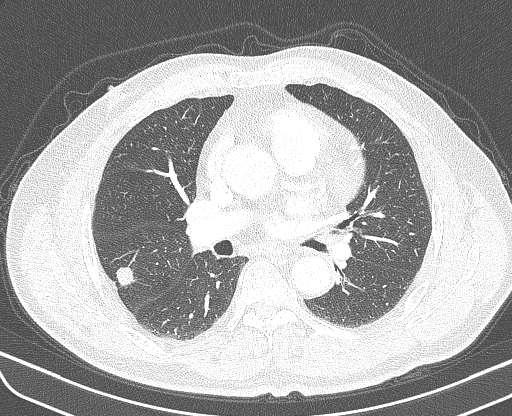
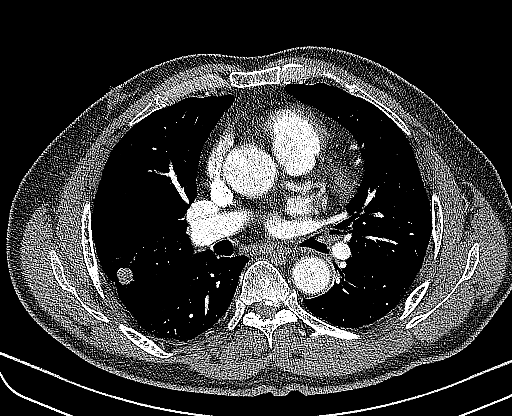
Thoracic CT, axial image through the mid lungs, lung window, then mediastinal window.
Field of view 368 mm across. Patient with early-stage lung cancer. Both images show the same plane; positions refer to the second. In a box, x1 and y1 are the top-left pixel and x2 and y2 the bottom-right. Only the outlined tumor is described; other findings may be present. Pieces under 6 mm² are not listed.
Solid nodule within the mid right lung, with aerated lung around it, posteriorly, about 17 by 15 mm in this plane. It has a median density of about 35 HU. Position: x1=116 y1=267 x2=135 y2=286. This is the known early-stage lung cancer.